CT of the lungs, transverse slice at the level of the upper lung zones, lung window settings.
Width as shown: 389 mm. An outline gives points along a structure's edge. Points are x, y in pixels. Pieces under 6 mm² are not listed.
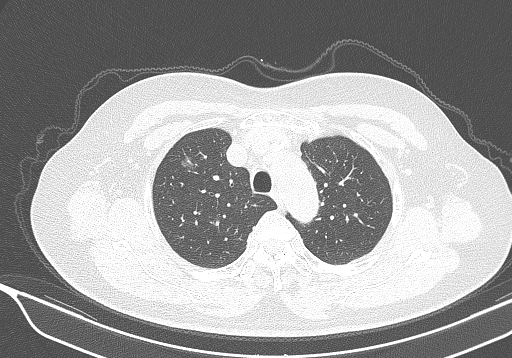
Nodule in the upper right lung, surrounded by aerated lung, toward the front, about 12 x 10 mm in this plane. Its edge follows 185,157 190,157 193,162 192,166 193,169 191,171 187,171 182,166 182,160. Suspicious for primary lung cancer.